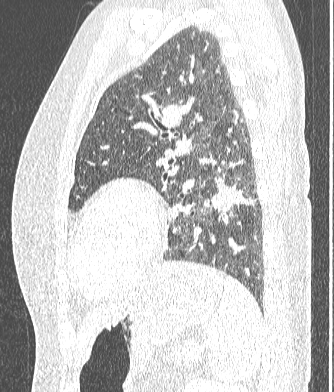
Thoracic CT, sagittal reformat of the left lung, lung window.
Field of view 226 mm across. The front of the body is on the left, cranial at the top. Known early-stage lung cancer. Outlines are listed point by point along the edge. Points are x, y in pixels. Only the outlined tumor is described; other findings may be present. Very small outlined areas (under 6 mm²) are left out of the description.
{"findings": "There is a solid lesion in the lower left lung, toward the back, measuring about 28 by 20 mm on this plane.", "position": "Its outline runs through (229, 183) (235, 183) (238, 188) (245, 188) (246, 200) (240, 203) (233, 203) (230, 211) (226, 212) (226, 217) (224, 219) (219, 219) (219, 212) (215, 211) (212, 206) (212, 198) (221, 185) (228, 185).", "impression": "This is the known early-stage lung cancer."}